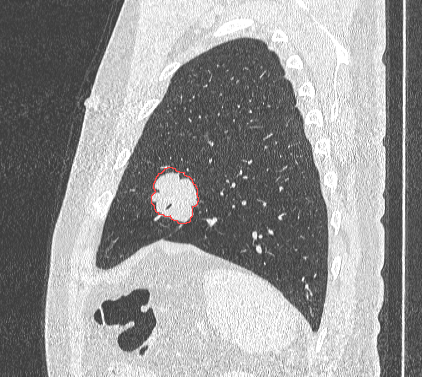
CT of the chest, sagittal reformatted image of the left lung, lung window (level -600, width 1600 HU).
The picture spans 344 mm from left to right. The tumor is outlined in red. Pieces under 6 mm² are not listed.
Solid mass in the left lung, surrounded by aerated lung, about 47 by 38 mm in this plane. Concerning for primary lung cancer.